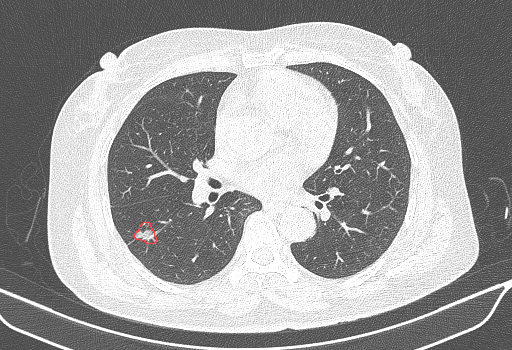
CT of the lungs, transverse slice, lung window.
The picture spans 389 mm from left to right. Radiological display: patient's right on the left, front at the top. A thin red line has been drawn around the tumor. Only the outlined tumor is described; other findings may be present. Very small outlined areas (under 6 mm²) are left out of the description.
A nodule is seen within the mid right lung, with aerated lung around it, posteriorly; it measures about 1.7 x 1.4 cm here. Concerning for primary lung cancer.